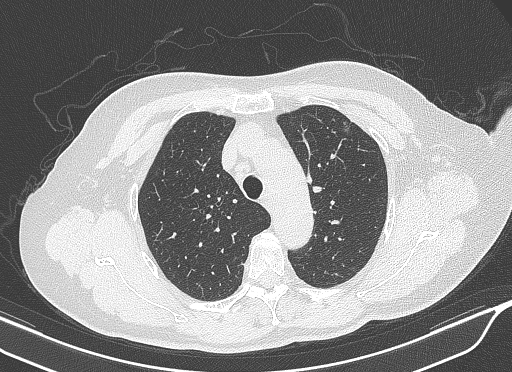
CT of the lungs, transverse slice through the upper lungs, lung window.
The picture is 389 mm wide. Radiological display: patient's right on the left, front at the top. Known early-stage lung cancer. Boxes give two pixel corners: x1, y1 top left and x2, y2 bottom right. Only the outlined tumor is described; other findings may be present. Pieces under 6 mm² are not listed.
FINDINGS: Nodule within the upper left lung, anteriorly, about 10 x 9 mm in this plane. The tumor is larger on the slices below. Position: x1=342 y1=121 x2=353 y2=131.